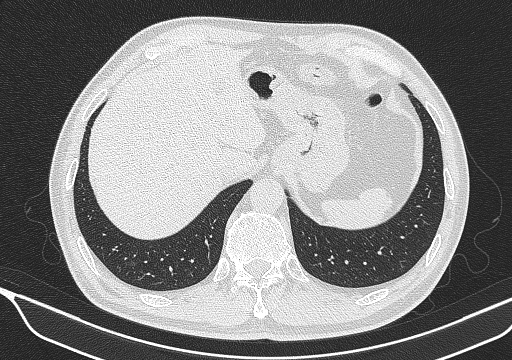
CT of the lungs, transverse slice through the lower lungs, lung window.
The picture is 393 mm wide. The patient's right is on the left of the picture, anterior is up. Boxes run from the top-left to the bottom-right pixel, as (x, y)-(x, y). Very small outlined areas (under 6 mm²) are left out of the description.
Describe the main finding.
There is a nodule in the lower right lung, surrounded by aerated lung, toward the back, measuring about 10 x 6 mm on this slice. Primary lung cancer should be considered.
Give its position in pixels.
Its bounding box is (128, 260)-(137, 269).